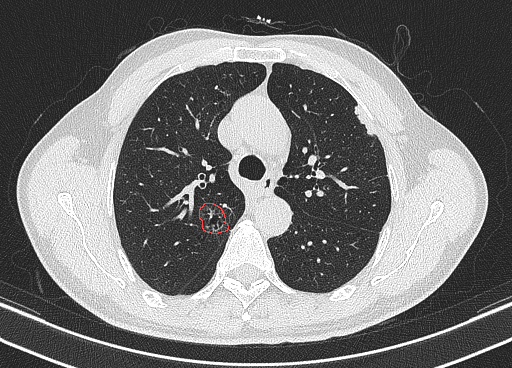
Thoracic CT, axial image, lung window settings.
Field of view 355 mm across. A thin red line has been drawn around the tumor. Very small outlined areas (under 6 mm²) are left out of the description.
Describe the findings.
A nodule is seen in the right lung; it measures about 23 by 18 mm here. Primary lung cancer should be considered.